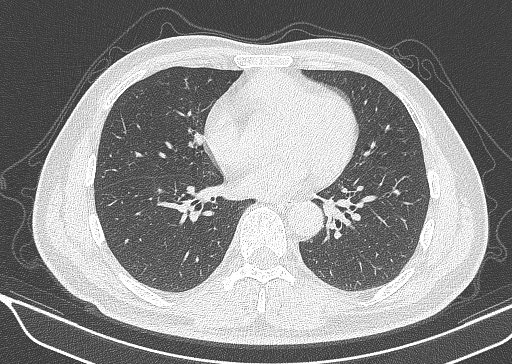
Thoracic CT, 5 axial slices from top to bottom, lung window.
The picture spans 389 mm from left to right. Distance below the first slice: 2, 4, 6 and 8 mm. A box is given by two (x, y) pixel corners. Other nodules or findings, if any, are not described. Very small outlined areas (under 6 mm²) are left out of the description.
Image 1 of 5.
A nodule is seen within the right lung, with aerated lung around it; it measures about 8 x 6 mm here. The tumor is larger on the slices below. It lies within (155, 188)-(162, 196).
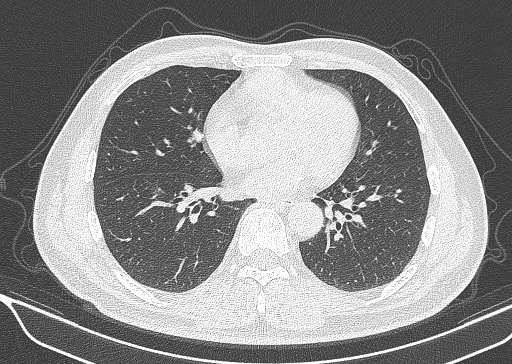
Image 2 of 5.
It measures about 12 by 11 mm on this slice. Its bounding box is (150, 186)-(164, 198).
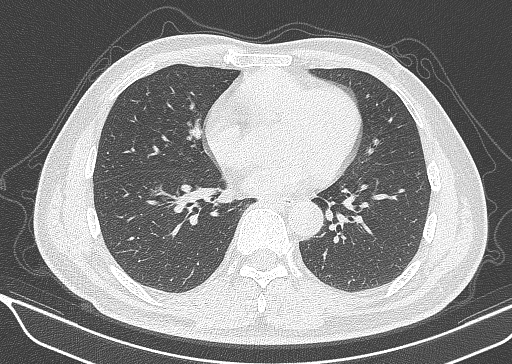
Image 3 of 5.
At this level it is about 1.3 x 1.2 cm. It lies within (149, 185)-(165, 198).
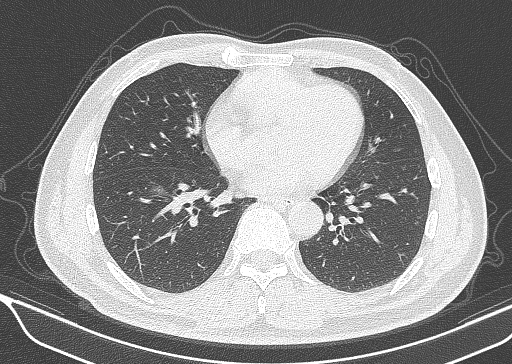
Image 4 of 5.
It measures about 14 x 10 mm on this slice. It lies within (148, 185)-(165, 198).
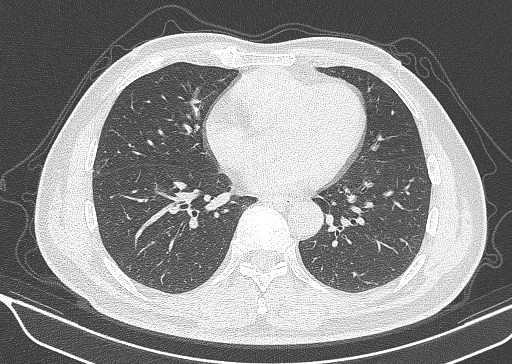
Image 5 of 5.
It measures about 13 by 9 mm on this slice. Location on the image: (149, 186)-(165, 198).
IMPRESSION: Nodule measuring 1.3 x 1.2 cm on its widest slice and 12 mm from top to bottom, volume about 0.82 mL. Concerning for primary lung cancer.